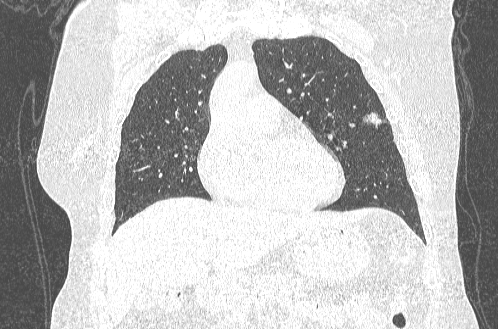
CT of the lungs, coronal reformat, lung window settings.
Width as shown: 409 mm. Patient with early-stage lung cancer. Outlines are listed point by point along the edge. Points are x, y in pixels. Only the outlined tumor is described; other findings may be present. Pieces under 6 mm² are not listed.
Findings: There is a solid nodule in the mid left lung, surrounded by aerated lung, measuring about 1.7 x 1.4 cm on this plane. Its edge follows 369,111 371,112 375,111 378,113 378,118 381,121 381,123 380,122 378,126 370,127 366,123 363,122 363,116.
Conclusion: In keeping with the known early-stage lung cancer.